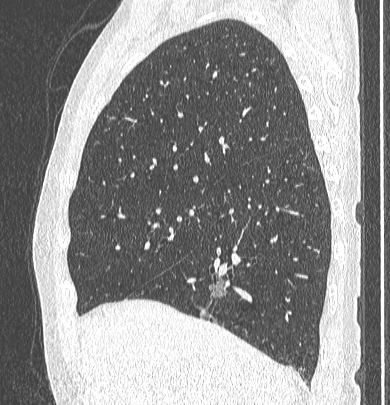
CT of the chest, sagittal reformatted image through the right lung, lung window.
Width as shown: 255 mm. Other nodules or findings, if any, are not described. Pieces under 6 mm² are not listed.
On this image: A nodule is seen within the lower right lung, with aerated lung around it; it measures about 1.8 x 1.4 cm here.
Impression: Primary lung cancer should be considered.